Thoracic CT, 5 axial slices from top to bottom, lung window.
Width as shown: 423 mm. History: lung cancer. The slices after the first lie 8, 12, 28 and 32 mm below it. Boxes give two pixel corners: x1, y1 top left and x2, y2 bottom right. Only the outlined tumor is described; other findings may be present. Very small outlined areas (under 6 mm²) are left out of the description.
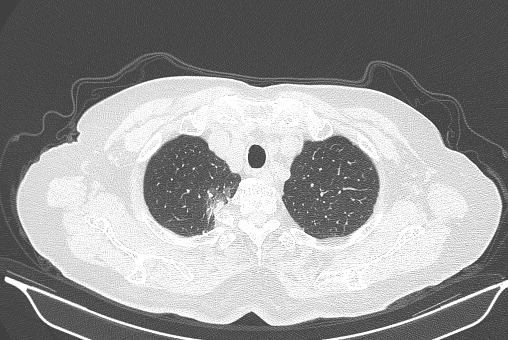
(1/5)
This slice shows a mass in the upper right lung, about 32 by 22 mm.
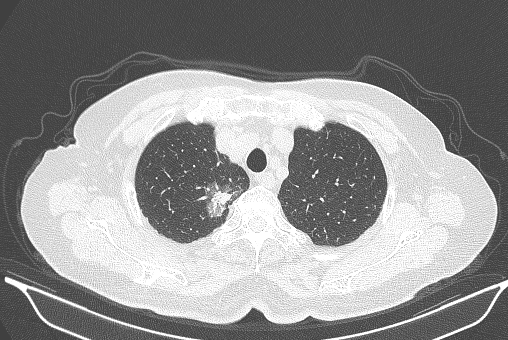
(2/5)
At this level it is about 3.2 x 2.6 cm.
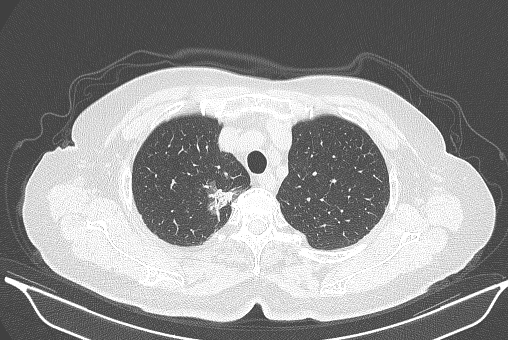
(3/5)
At this level it is about 28 x 27 mm.
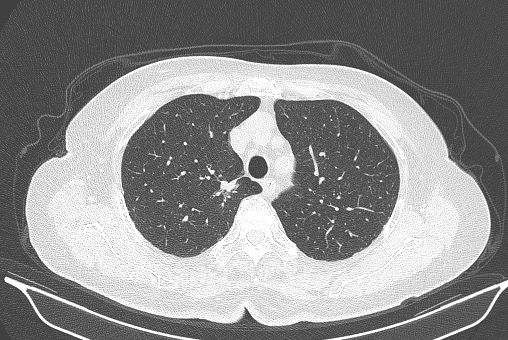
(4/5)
There is a lesion in the upper right lung, measuring about 25 x 16 mm on this slice.
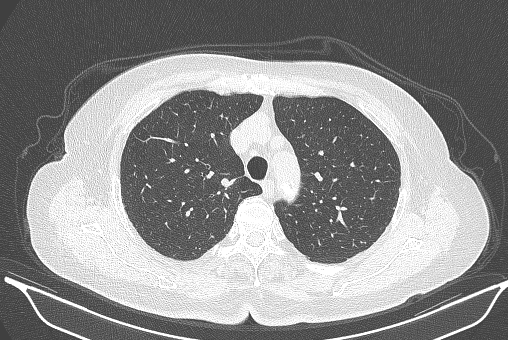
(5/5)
The lesion measures about 1.4 x 1.0 cm here. This slice lies near the lower end of the tumor. Location on the image: x1=220 y1=178 x2=235 y2=188.
Impression: Mass measuring 32 x 26 mm on its widest slice and 48 mm from top to bottom, volume about 14 mL. This is the known lung cancer.